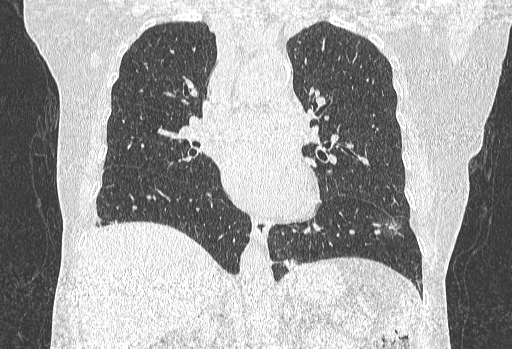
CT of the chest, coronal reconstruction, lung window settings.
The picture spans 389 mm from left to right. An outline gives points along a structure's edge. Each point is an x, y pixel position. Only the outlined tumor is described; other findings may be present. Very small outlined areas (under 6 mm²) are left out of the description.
FINDINGS: Nodule in the lower left lung, surrounded by aerated lung, about 23 x 19 mm in this plane. Its outline runs through 379,215 382,215 384,217 388,215 390,217 400,218 401,223 404,225 404,228 403,229 401,228 399,230 397,237 394,237 392,240 387,239 385,237 385,234 378,229 378,226 376,224 376,218.
Summary: Primary lung cancer should be considered.